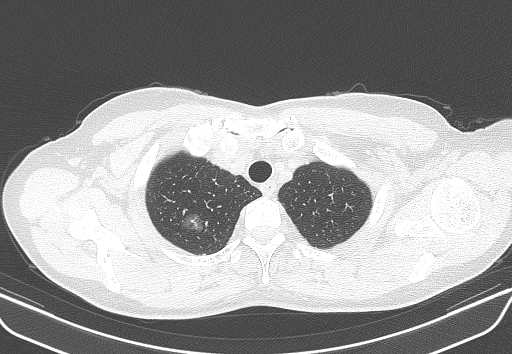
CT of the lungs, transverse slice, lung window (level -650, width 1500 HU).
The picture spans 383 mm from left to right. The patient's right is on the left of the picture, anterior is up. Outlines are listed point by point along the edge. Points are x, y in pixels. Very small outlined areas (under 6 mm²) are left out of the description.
FINDINGS: There is a nodule in the upper right lung, surrounded by aerated lung, measuring about 1.7 x 1.3 cm on this slice. Its edge follows 194,214 199,217 200,221 204,225 203,229 193,231 191,228 184,227 184,220 187,218 187,216.
Impression: Concerning for primary lung cancer.